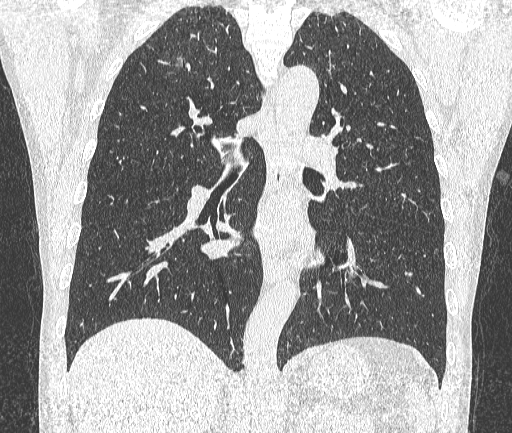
Thoracic CT, coronal reformatted image, lung window settings.
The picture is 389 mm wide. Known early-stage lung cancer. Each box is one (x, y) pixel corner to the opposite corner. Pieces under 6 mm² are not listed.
A nodule is seen in the upper right lung, surrounded by aerated lung; it measures about 13 x 11 mm here. Only the margin of the tumor lies in this plane. Position: (173, 57) to (187, 69).